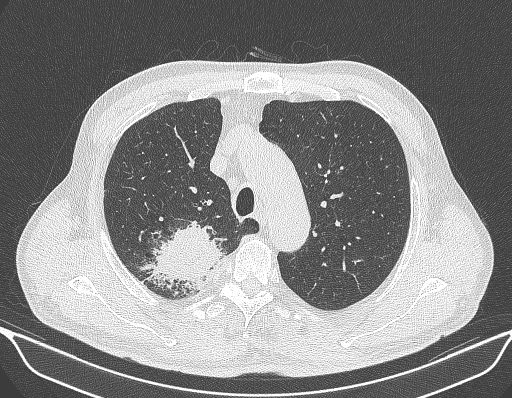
Thoracic CT, transverse slice through the upper lungs, lung window (level -600, width 1600 HU).
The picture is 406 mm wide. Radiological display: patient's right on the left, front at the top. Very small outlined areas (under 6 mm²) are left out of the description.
FINDINGS: A solid mass is seen in the upper right lung, posteriorly; it measures about 6.1 x 4.9 cm here.
Conclusion: Concerning for primary lung cancer.